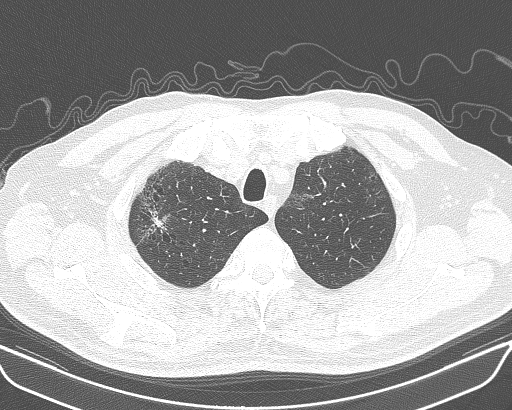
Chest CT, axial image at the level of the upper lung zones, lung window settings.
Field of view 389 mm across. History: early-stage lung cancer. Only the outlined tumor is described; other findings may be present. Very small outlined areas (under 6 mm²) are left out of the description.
This slice shows a nodule in the upper right lung, surrounded by aerated lung, about 21 x 18 mm. In keeping with the known early-stage lung cancer.